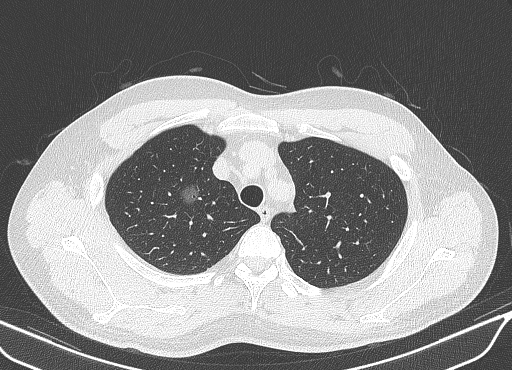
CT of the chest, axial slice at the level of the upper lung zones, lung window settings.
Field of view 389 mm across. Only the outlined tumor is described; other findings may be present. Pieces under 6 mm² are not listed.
- Findings: Ground-glass nodule in the upper right lung, surrounded by aerated lung, about 17 x 13 mm in this plane.
- Impression: Primary lung cancer should be considered.